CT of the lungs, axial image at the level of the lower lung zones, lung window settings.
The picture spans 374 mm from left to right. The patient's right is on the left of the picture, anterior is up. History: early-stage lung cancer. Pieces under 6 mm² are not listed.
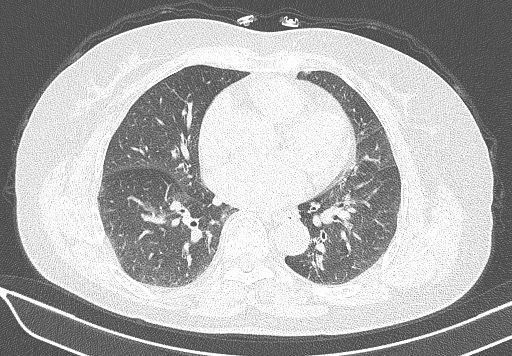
{"findings": "Solid nodule in the lower left lung, surrounded by aerated lung, toward the back, about 16 by 13 mm in this plane.", "impression": "This is the known early-stage lung cancer."}